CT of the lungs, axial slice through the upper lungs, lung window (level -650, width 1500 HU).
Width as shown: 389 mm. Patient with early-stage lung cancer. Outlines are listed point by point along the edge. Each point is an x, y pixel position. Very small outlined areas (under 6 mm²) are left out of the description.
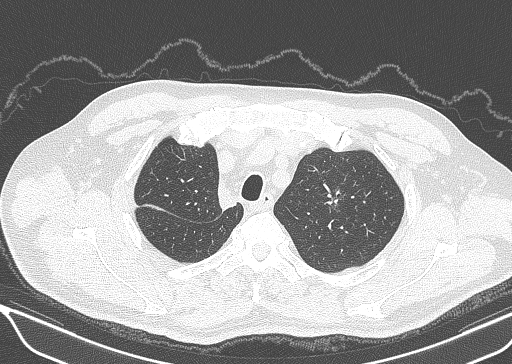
- Findings: This slice shows a nodule in the upper left lung, surrounded by aerated lung, about 1.4 x 1.0 cm.
- Position: Its edge follows 339,194 343,196 343,199 339,203 340,205 338,208 337,207 335,209 332,209 331,205 335,203 331,201 331,198 336,197.
- Impression: This is the known early-stage lung cancer.